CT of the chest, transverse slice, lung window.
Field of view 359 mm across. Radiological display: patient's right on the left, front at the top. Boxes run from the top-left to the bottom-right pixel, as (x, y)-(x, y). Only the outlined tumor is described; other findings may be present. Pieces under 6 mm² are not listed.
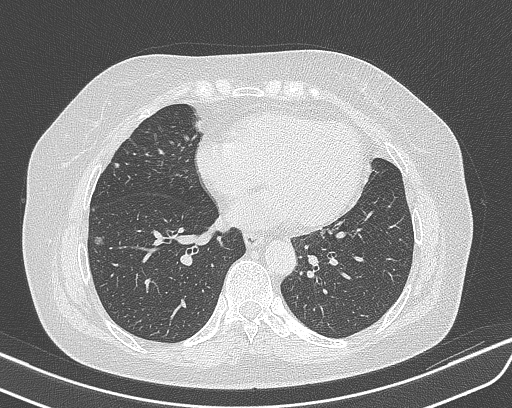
This slice shows a nodule within the right lung, with aerated lung around it, about 7 by 6 mm. Its bounding box is (96, 237)-(104, 244). Suspicious for primary lung cancer.